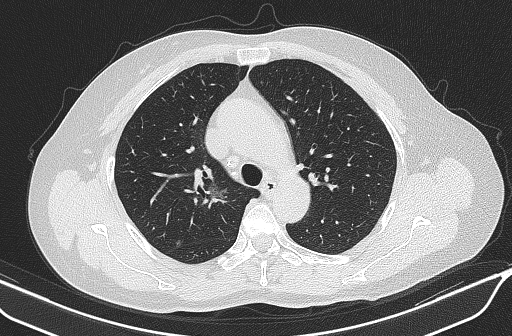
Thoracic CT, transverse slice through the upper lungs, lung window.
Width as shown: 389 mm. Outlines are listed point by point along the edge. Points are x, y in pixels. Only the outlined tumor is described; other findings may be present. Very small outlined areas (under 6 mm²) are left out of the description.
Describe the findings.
A nodule is seen within the upper right lung; it measures about 19 by 17 mm here. Primary lung cancer should be considered.
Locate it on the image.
Outline: (212, 183) (215, 183) (218, 188) (225, 189) (224, 194) (225, 199) (221, 203) (215, 203) (213, 205) (209, 205) (204, 201) (205, 198) (203, 195) (211, 186).